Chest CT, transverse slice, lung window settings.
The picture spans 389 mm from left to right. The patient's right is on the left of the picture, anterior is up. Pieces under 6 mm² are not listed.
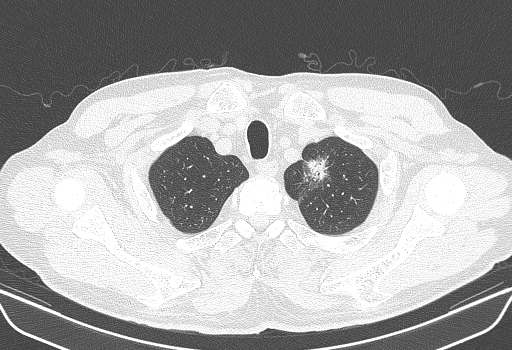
Description: This slice shows a nodule within the upper left lung, with aerated lung around it, about 30 x 25 mm.
Conclusion: Suspicious for primary lung cancer.